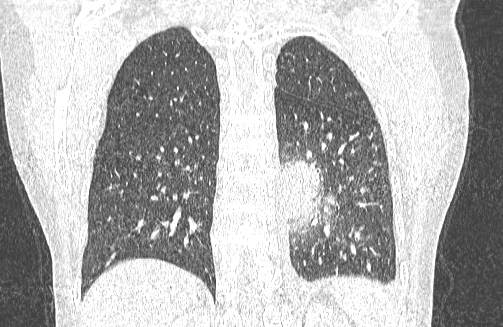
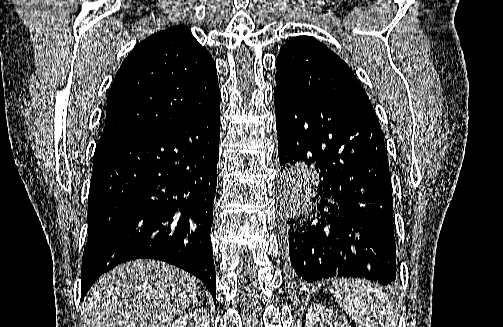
Thoracic CT, coronal reconstruction, lung window, then mediastinal window.
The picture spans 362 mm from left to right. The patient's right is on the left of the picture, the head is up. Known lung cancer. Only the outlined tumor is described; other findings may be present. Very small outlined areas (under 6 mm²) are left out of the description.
A solid mass is seen in the lower left lung; it measures about 47 x 36 mm here. It has a median attenuation of about 50 HU. This is the known lung cancer.